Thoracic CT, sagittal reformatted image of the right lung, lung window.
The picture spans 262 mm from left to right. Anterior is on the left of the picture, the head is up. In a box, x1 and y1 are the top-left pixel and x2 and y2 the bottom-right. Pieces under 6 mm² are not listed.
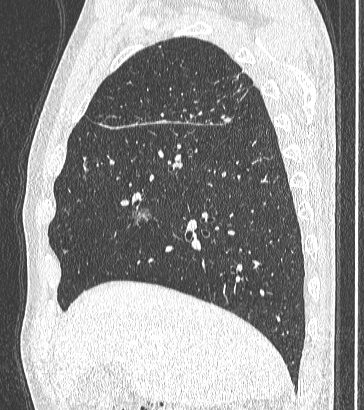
Nodule in the right lung, surrounded by aerated lung, about 17 by 14 mm in this plane. Position: x1=132 y1=205 x2=151 y2=226. Concerning for primary lung cancer.